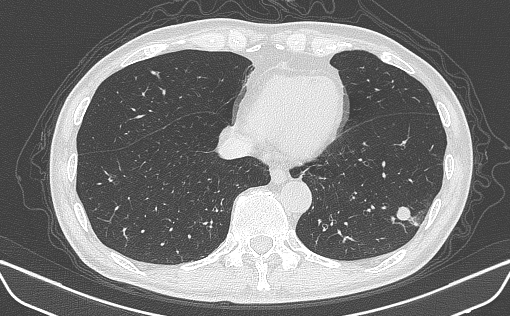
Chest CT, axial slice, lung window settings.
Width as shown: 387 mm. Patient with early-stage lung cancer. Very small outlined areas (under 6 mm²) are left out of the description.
FINDINGS: A nodule is seen within the lower left lung, with aerated lung around it, posteriorly; it measures about 2.0 x 1.2 cm here.
IMPRESSION: This is the known early-stage lung cancer.